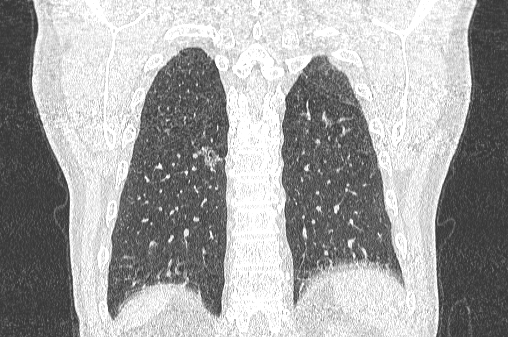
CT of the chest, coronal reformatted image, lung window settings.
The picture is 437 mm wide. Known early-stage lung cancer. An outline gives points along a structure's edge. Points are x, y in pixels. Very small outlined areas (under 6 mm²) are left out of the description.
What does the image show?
There is a nodule within the mid right lung, with aerated lung around it, measuring about 24 by 20 mm on this plane. This is the known early-stage lung cancer.
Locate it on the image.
Its edge follows (206, 145) (215, 145) (215, 148) (220, 152) (221, 156) (218, 158) (217, 167) (210, 168) (208, 167) (206, 161) (203, 160) (202, 157) (195, 157) (195, 152) (198, 152) (200, 149) (204, 149) (206, 147).